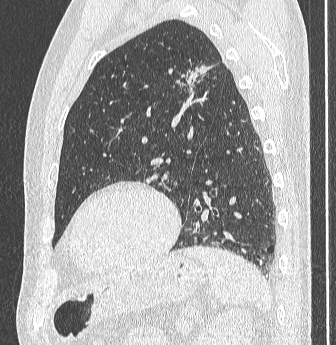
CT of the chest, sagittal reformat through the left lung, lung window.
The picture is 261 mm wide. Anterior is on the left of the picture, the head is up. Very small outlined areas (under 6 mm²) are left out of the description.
There is a mass within the upper left lung, with aerated lung around it, toward the back, measuring about 30 x 23 mm on this plane. Suspicious for primary lung cancer.